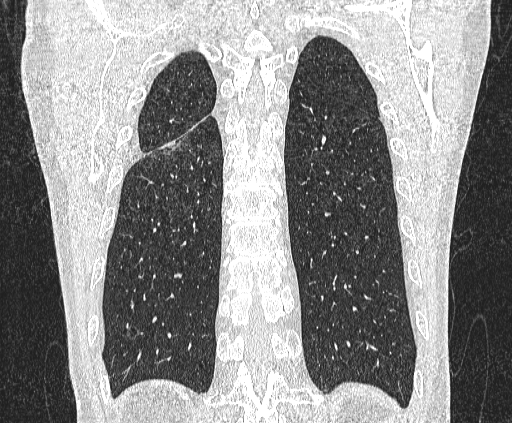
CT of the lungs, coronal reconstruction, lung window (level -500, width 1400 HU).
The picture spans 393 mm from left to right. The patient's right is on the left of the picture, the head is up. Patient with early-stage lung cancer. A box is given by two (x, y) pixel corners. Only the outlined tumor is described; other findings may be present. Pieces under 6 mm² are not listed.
FINDINGS: A pure ground-glass nodule is seen within the lower right lung, with aerated lung around it; it measures about 14 by 11 mm here. Location on the image: (125, 323)-(138, 340).
Summary: In keeping with the known early-stage lung cancer.